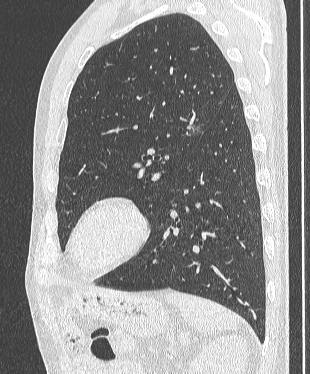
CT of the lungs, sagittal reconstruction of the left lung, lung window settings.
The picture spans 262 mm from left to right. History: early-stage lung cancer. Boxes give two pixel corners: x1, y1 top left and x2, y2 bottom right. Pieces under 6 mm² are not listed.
Description: Nodule in the mid left lung, surrounded by aerated lung, posteriorly, about 1.6 x 1.2 cm in this plane. It lies within x1=189 y1=122 x2=202 y2=139.
Summary: This is the known early-stage lung cancer.